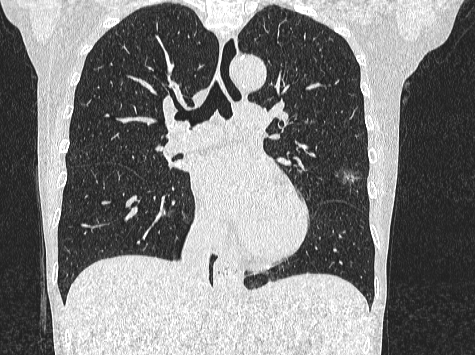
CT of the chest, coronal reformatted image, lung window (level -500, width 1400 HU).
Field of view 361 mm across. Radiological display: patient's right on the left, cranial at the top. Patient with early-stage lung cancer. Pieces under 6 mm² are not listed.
- Findings: This plane shows a nodule in the mid left lung, surrounded by aerated lung, about 18 x 16 mm.
- Impression: This is the known early-stage lung cancer.